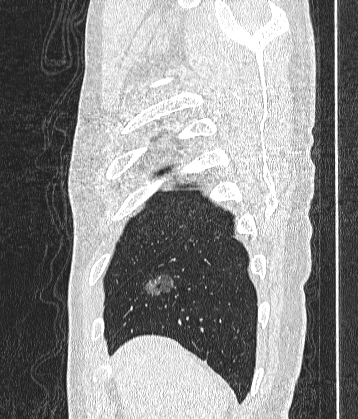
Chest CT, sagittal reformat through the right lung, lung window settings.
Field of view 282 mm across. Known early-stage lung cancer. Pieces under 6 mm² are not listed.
This plane shows a nodule within the lower right lung, with aerated lung around it, about 24 x 18 mm. In keeping with the known early-stage lung cancer.